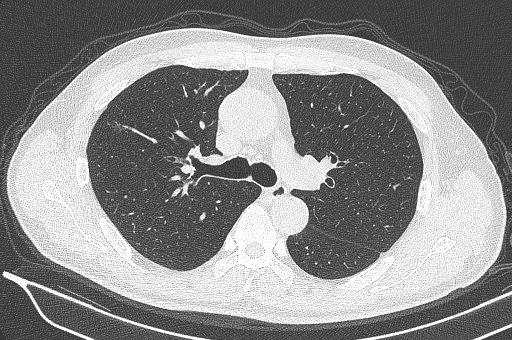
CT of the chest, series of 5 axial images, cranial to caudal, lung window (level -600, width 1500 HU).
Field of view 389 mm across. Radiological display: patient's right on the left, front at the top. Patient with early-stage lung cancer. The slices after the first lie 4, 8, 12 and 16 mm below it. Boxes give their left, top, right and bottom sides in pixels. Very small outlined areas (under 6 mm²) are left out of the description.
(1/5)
There is a nodule within the right lung, with aerated lung around it, toward the front, measuring about 16 x 9 mm on this slice. The tumor is larger on the slices below. Location on the image: left=117, top=122, right=137, bottom=132.
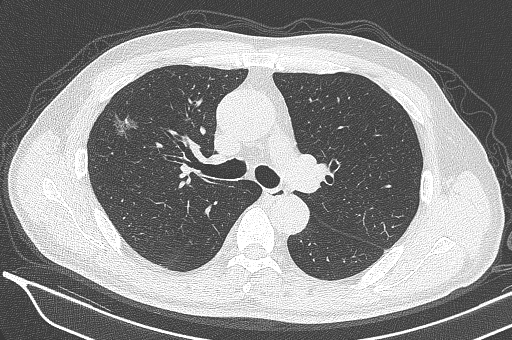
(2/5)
The nodule measures about 21 x 16 mm here. Location on the image: left=112, top=113, right=137, bottom=136.
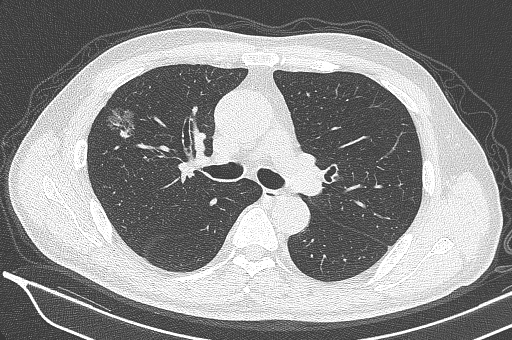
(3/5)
There is a nodule in the mid right lung, surrounded by aerated lung, anteriorly, measuring about 2.7 x 2.3 cm on this slice. Position: left=105, top=108, right=135, bottom=139.
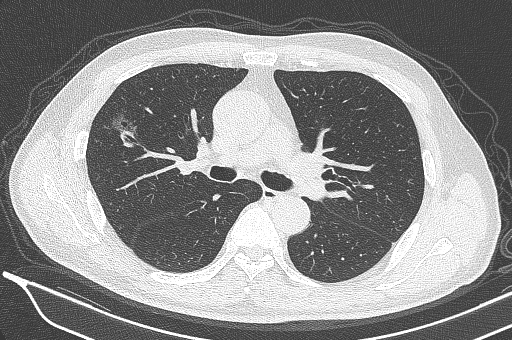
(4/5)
At this level it is about 2.4 x 1.7 cm. Its bounding box is left=113, top=112, right=136, bottom=142.
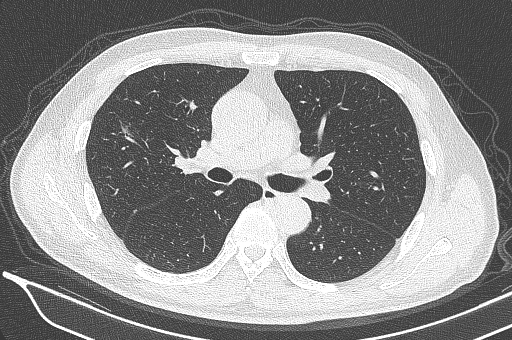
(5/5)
It measures about 1.6 x 1.2 cm on this slice. It lies within left=120, top=120, right=136, bottom=139.
Conclusion: The nodule measures 27 x 23 mm at its widest and spans 21 mm craniocaudally. In keeping with the known early-stage lung cancer.